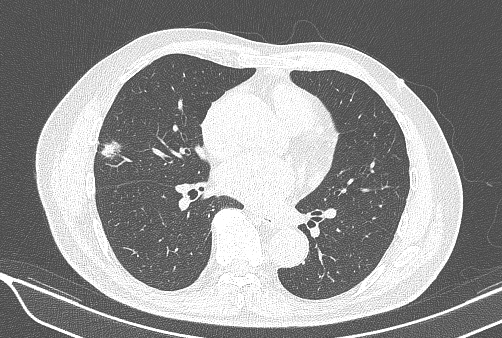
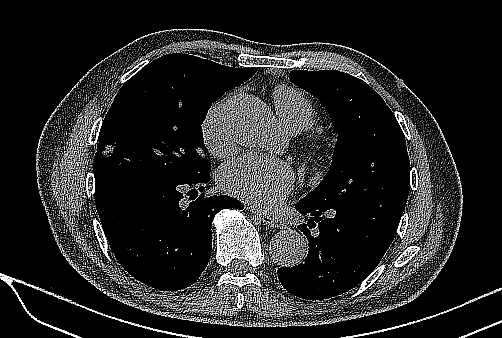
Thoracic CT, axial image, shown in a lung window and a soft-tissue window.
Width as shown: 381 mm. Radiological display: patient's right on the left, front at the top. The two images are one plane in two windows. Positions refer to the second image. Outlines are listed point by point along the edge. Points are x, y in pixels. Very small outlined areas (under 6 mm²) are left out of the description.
Findings: This slice shows a nodule within the right lung, with aerated lung around it, about 16 x 15 mm. Its outline runs through (112, 139) (116, 141) (121, 147) (121, 149) (115, 158) (110, 158) (105, 156) (102, 151) (105, 144) (107, 142) (109, 143).
Conclusion: Concerning for primary lung cancer.